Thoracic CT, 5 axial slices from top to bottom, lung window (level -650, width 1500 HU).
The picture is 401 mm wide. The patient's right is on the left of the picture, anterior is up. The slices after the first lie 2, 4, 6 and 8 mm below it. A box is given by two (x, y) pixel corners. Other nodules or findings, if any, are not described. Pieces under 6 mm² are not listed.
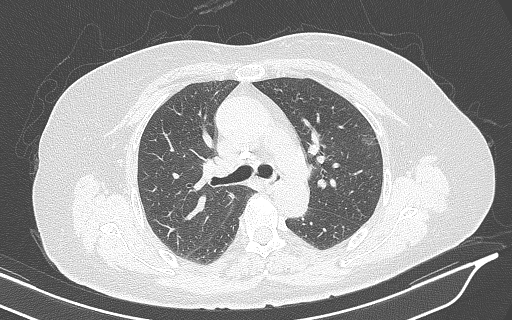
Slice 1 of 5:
A nodule is seen in the left lung; it measures about 14 by 9 mm here. It lies within (361, 134)-(377, 145).
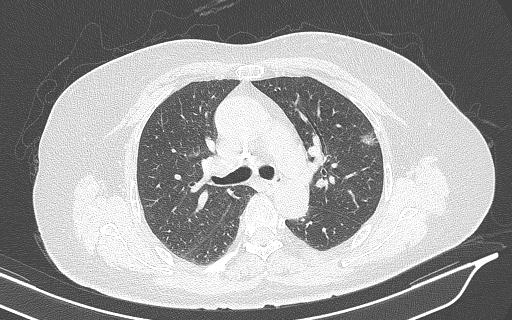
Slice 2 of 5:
Nodule in the mid left lung, about 15 x 11 mm in this plane. Position: (360, 132)-(378, 146).
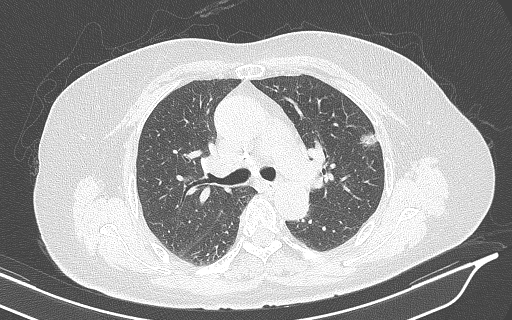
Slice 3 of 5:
It measures about 15 x 14 mm on this slice. Location on the image: (360, 131)-(377, 148).
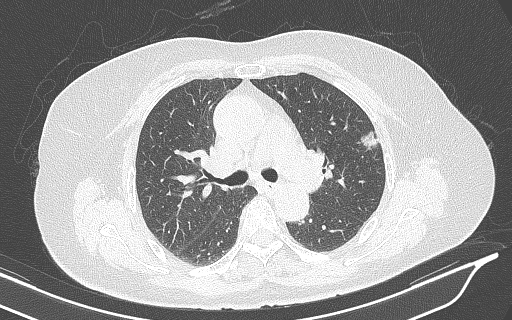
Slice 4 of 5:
It measures about 1.7 x 1.6 cm on this slice. Position: (360, 130)-(378, 149).
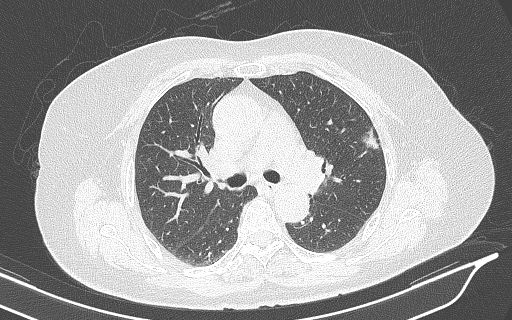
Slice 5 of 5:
It measures about 16 by 16 mm on this slice. It lies within (361, 130)-(379, 149).
Impression: Nodule measuring 17 x 16 mm on its widest slice and 14 mm from top to bottom, volume about 1.7 mL. Suspicious for primary lung cancer.